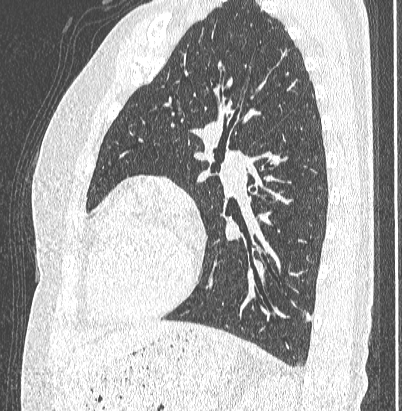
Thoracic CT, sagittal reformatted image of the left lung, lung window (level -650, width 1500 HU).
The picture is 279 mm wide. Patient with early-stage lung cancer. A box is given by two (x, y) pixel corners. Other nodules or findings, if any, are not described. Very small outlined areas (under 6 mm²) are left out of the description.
{"findings": "A nodule is seen within the lower left lung, toward the back; it measures about 8 x 4 mm here. Only the margin of the tumor lies in this plane.", "position": "Its bounding box is (304, 312)-(309, 321)."}